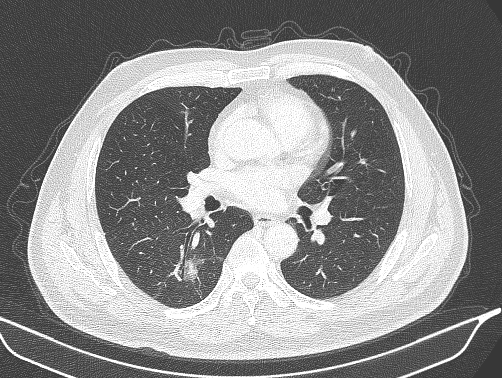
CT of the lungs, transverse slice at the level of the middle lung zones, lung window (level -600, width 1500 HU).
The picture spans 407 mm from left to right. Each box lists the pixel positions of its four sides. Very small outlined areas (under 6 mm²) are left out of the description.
Description: This slice shows a lesion in the mid right lung, surrounded by aerated lung, toward the back, about 28 by 23 mm. Position: left=174, top=255, right=201, bottom=288.
Summary: Suspicious for primary lung cancer.